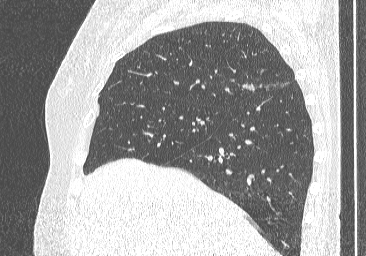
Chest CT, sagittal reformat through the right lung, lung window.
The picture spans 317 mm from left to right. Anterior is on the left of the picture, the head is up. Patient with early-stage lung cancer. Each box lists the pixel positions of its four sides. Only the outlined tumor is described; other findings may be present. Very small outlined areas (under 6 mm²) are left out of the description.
This plane shows a nodule within the right lung, with aerated lung around it, toward the back, about 13 by 9 mm. Only the margin of the tumor lies in this plane. Location on the image: left=243, top=82, right=256, bottom=91.